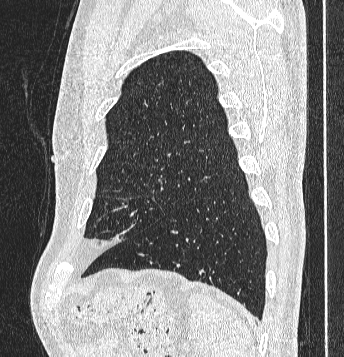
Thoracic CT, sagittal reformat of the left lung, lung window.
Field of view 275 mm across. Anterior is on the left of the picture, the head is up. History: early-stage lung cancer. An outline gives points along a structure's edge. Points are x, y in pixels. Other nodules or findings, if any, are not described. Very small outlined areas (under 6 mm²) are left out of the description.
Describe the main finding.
This plane shows a nodule within the mid left lung, with aerated lung around it, about 10 by 7 mm. In keeping with the known early-stage lung cancer.
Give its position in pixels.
Its outline runs through (160, 175) (160, 177) (164, 178) (165, 180) (165, 183) (161, 183) (160, 186) (160, 184) (157, 183) (157, 179) (160, 177).